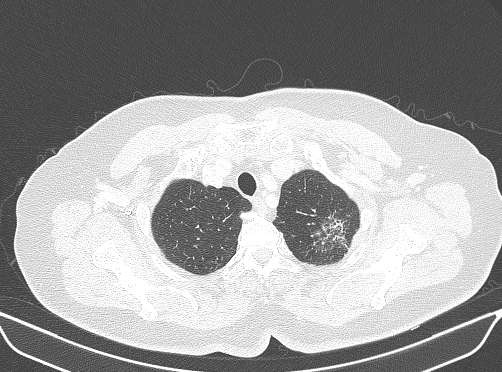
CT of the chest, transverse slice through the upper lungs, lung window settings.
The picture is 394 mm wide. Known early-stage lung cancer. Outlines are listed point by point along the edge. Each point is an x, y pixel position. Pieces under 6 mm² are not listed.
Description: This slice shows a mass within the upper left lung, with aerated lung around it, about 36 x 35 mm. Its edge follows 332,210 345,219 344,222 347,225 345,228 348,233 344,240 349,248 341,250 336,246 331,252 322,252 311,246 314,242 314,237 311,233 323,229 321,227 322,220 319,220 317,217 319,215 327,215 329,217.
Summary: In keeping with the known early-stage lung cancer.